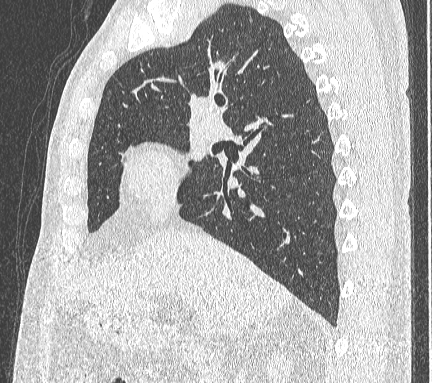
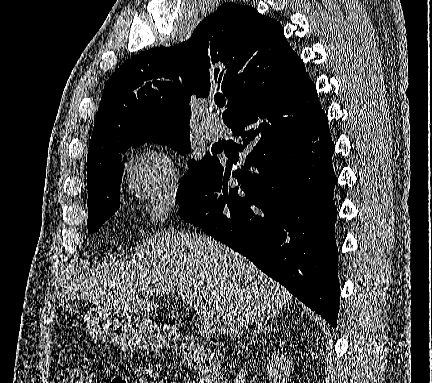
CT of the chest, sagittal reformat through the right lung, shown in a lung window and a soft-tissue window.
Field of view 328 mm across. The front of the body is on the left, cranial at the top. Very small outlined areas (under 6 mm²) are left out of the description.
There is a solid nodule in the upper right lung, surrounded by aerated lung, measuring about 15 by 14 mm on this plane. Suspicious for primary lung cancer.